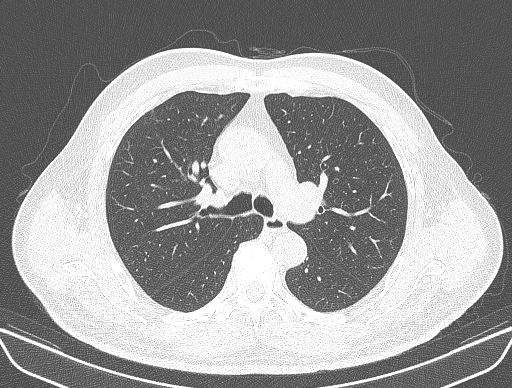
CT of the chest, transverse slice, lung window (level -700, width 1500 HU).
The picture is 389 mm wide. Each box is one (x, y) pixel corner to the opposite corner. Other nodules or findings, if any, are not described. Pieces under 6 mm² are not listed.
Description: This slice shows a nodule within the right lung, with aerated lung around it, about 6 x 5 mm. This slice lies near the upper end of the tumor. Position: (143, 191) to (150, 197).